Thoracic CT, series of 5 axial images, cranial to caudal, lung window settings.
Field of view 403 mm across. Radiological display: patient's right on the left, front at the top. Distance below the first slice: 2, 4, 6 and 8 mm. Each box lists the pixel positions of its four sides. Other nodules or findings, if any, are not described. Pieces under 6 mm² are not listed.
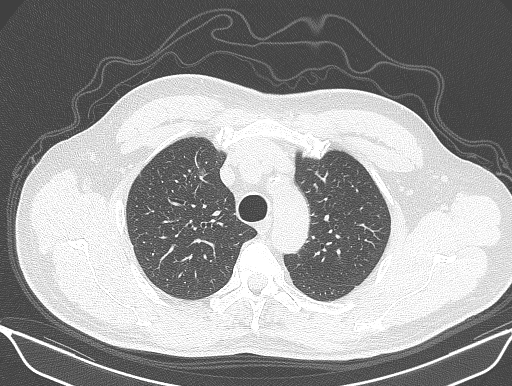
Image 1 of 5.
This slice shows a nodule within the upper right lung, with aerated lung around it, toward the front, about 10 x 9 mm. It lies within left=195, top=165, right=206, bottom=176.
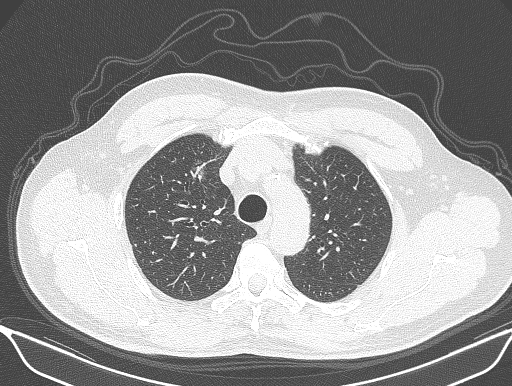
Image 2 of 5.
It measures about 1.7 x 1.4 cm on this slice.
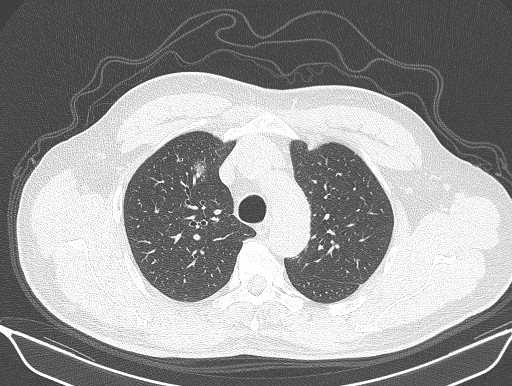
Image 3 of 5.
It measures about 14 x 13 mm on this slice. Position: left=191, top=160, right=205, bottom=177.
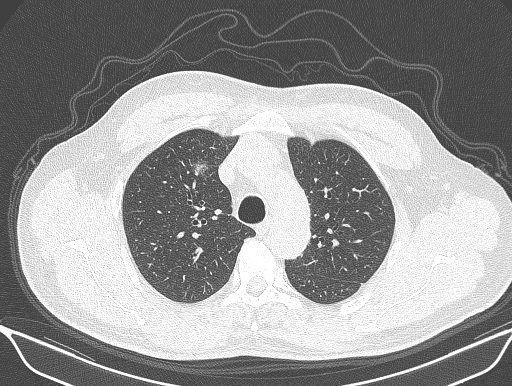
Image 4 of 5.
The nodule measures about 15 by 13 mm here. Its bounding box is left=191, top=159, right=207, bottom=175.
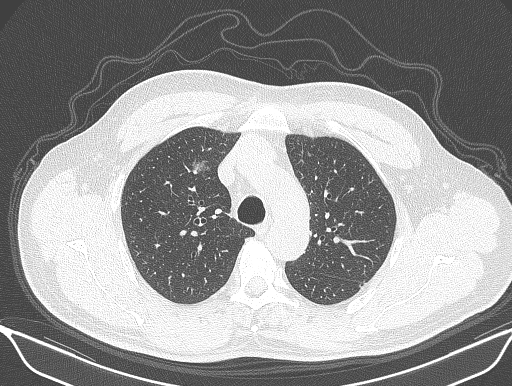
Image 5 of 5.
At this level it is about 16 by 14 mm.
Conclusion: Nodule measuring 17 x 14 mm on its widest slice and 13 mm from top to bottom, volume about 1.5 mL. Concerning for primary lung cancer.